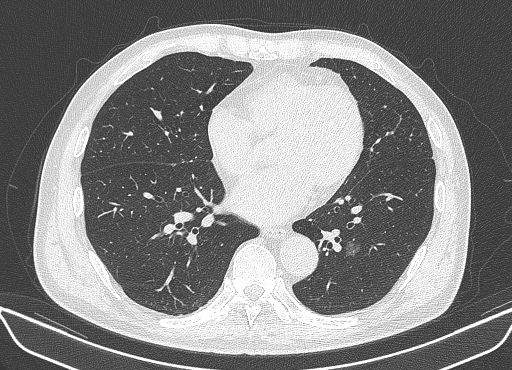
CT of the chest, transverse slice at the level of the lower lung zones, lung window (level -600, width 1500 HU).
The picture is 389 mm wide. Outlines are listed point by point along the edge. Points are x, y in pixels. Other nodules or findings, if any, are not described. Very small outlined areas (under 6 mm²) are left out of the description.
FINDINGS: Nodule in the lower left lung, surrounded by aerated lung, posteriorly, about 14 x 13 mm in this plane. Its edge follows 349,241 358,242 359,244 358,247 360,250 359,253 351,257 348,256 345,252 346,244.
Conclusion: Concerning for primary lung cancer.